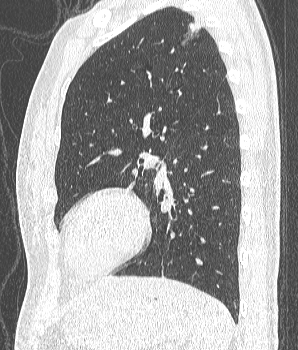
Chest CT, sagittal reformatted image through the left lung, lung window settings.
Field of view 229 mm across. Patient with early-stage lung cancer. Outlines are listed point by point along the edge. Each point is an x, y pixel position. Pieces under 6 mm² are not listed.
- Findings: This plane shows a nodule within the upper left lung, about 2.2 x 1.3 cm.
- Position: Its edge follows (192, 23) (194, 23) (197, 27) (201, 27) (201, 33) (198, 33) (195, 38) (192, 37) (189, 40) (189, 47) (182, 47) (182, 42) (187, 41) (187, 39) (183, 37) (183, 31) (186, 31).
- Impression: In keeping with the known early-stage lung cancer.